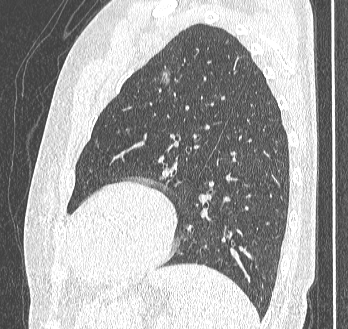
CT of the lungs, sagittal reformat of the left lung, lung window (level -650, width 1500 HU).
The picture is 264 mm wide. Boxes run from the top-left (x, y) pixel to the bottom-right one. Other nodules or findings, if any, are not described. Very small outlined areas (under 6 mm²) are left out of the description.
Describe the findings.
A nodule is seen within the upper left lung, with aerated lung around it; it measures about 1.9 x 1.5 cm here. Primary lung cancer should be considered.
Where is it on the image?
Position: (155, 64) to (172, 86).